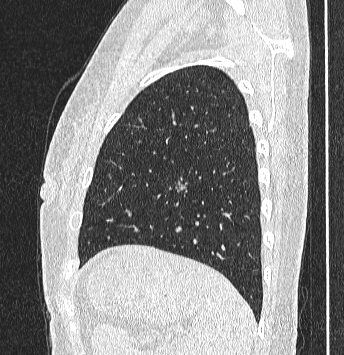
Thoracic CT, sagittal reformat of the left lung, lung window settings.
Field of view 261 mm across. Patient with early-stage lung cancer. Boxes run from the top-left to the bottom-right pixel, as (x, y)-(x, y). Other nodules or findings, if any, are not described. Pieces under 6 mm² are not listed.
This plane shows a nodule in the left lung, surrounded by aerated lung, about 1.3 x 1.0 cm. Position: (176, 180)-(187, 194). This is the known early-stage lung cancer.